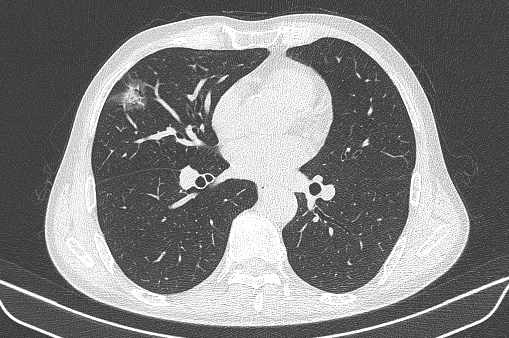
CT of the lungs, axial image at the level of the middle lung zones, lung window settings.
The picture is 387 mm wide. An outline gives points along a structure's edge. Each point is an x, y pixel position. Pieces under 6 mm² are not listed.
Description: There is a nodule in the mid right lung, surrounded by aerated lung, anteriorly, measuring about 2.8 x 2.4 cm on this slice. Its edge follows 139,80 146,82 146,85 144,88 144,94 148,102 145,105 144,109 128,110 122,108 120,103 120,96 124,89 124,85 127,81 137,82.
Conclusion: Concerning for primary lung cancer.